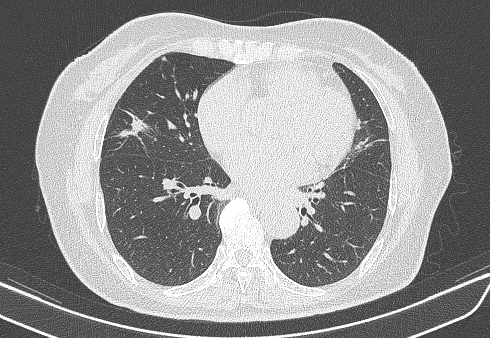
CT of the chest, transverse slice, lung window settings.
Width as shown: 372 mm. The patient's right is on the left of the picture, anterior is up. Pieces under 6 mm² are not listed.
FINDINGS: This slice shows a solid nodule in the right lung, surrounded by aerated lung, about 22 by 18 mm.
Impression: Concerning for primary lung cancer.